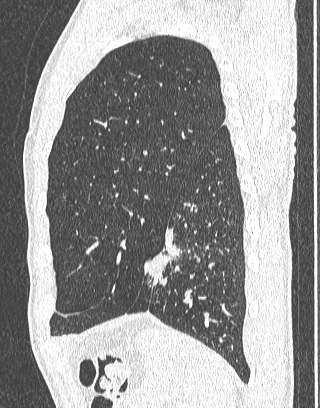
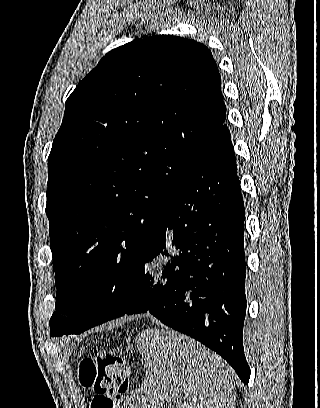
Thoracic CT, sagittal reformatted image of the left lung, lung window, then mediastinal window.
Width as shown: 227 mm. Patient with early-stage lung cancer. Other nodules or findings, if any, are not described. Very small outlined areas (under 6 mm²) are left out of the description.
FINDINGS: This plane shows a solid mass within the lower left lung, with aerated lung around it, about 37 by 21 mm.
Summary: This is the known early-stage lung cancer.